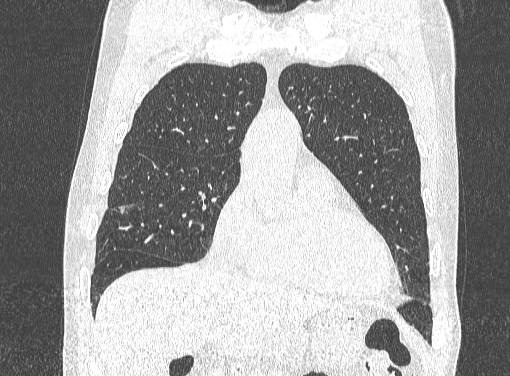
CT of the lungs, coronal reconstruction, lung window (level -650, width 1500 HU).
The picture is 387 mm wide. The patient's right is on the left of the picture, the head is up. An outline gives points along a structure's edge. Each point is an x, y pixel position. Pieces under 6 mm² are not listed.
A nodule is seen in the right lung, surrounded by aerated lung; it measures about 11 by 9 mm here. Only the margin of the tumor lies in this plane. Its outline runs through 119,204 124,204 125,210 124,215 117,215 117,209 119,207.